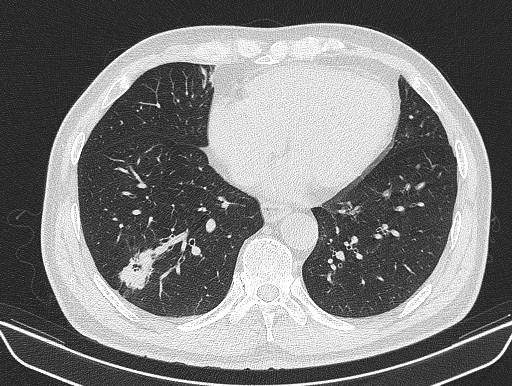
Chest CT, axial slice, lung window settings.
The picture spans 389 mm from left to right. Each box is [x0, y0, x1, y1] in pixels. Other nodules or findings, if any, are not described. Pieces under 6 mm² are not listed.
A solid mass is seen within the lower right lung, with aerated lung around it, toward the back; it measures about 37 by 32 mm here. It lies within [118, 246, 160, 288]. Suspicious for primary lung cancer.